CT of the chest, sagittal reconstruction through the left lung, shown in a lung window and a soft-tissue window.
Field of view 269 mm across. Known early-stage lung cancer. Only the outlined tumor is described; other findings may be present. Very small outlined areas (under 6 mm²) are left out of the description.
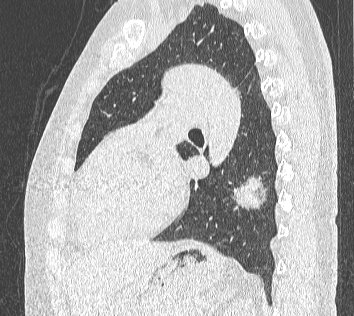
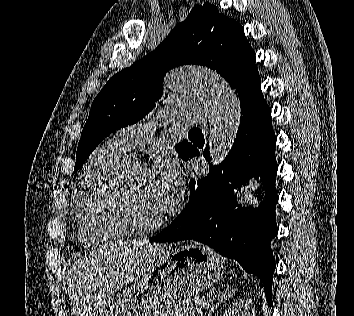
Description: Nodule in the lower left lung, toward the back, about 3.0 x 2.7 cm in this plane.
Conclusion: This is the known early-stage lung cancer.